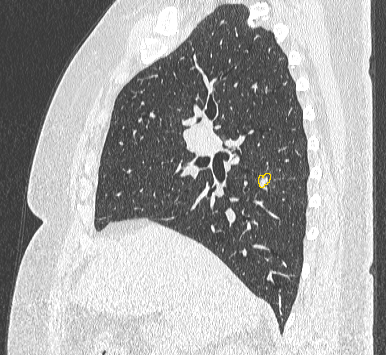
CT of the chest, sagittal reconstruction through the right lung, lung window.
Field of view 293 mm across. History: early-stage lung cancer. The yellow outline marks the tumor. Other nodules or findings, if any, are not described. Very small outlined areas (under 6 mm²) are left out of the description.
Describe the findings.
A nodule is seen within the right lung, with aerated lung around it, toward the back; it measures about 11 x 8 mm here. Only the margin of the tumor lies in this plane.